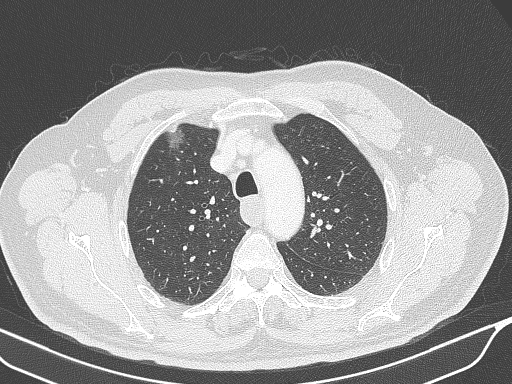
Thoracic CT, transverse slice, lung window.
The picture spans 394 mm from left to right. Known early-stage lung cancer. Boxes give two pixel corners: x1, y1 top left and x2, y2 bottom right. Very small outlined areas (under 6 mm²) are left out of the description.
Findings: There is a nodule in the upper right lung, anteriorly, measuring about 16 x 16 mm on this slice. Its bounding box is x1=168 y1=129 x2=186 y2=147.
Impression: In keeping with the known early-stage lung cancer.